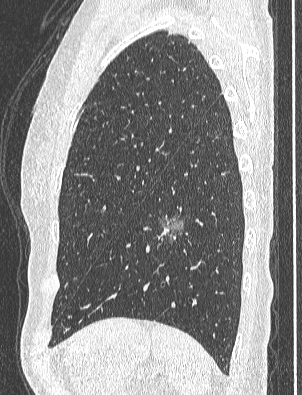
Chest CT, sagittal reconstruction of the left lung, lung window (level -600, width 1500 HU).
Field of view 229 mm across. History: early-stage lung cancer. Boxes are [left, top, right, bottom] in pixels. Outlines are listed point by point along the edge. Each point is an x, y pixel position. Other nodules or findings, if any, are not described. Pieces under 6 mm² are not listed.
On this image: Two separate areas of tumor are outlined on this plane. The tumor lies within the left lung, with aerated lung around it. Part 1 measures about 2.5 x 1.9 cm. Part 2 measures about 5 by 3 mm. Part 1. Its edge follows 174,213 177,217 180,216 180,219 183,220 186,225 185,229 183,230 183,236 179,238 176,244 173,244 172,242 170,244 167,239 167,234 165,233 164,228 161,224 161,218 163,215 171,217. Part 2. Location on the image: [160, 237, 163, 242].
Impression: In keeping with the known early-stage lung cancer.